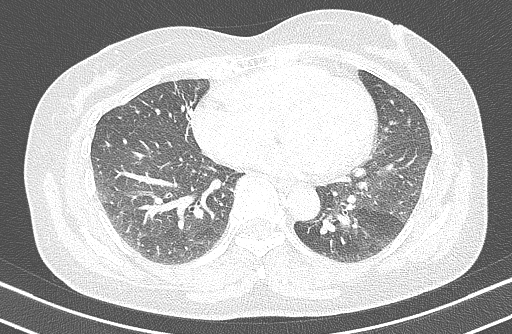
CT of the lungs, transverse slice, lung window settings.
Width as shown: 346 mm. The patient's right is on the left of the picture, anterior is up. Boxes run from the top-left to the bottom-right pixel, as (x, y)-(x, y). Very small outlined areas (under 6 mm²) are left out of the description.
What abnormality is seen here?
There is a lesion within the lower left lung, with aerated lung around it, posteriorly, measuring about 16 by 13 mm on this slice. This slice lies near the lower end of the tumor.
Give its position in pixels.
Its bounding box is (337, 214)-(359, 231).